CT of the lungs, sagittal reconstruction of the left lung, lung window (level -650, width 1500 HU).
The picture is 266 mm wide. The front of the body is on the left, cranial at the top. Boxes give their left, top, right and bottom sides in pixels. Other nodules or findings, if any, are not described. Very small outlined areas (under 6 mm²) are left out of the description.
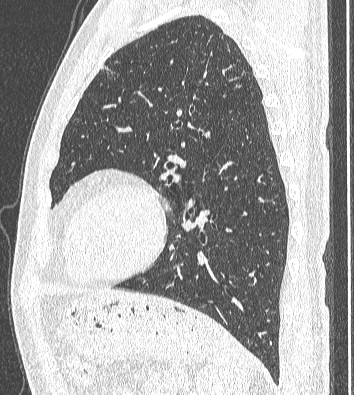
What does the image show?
There is a nodule in the upper left lung, surrounded by aerated lung, anteriorly, measuring about 13 x 9 mm on this plane. Primary lung cancer should be considered.
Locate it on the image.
Location on the image: left=107, top=71, right=123, bottom=79.